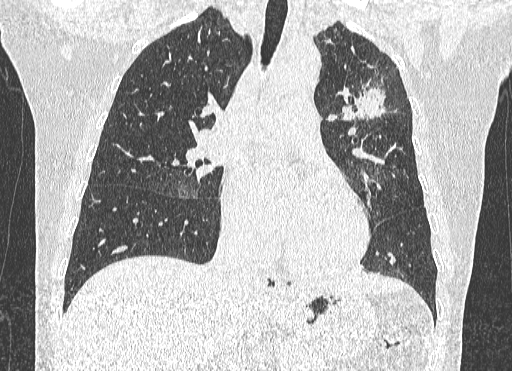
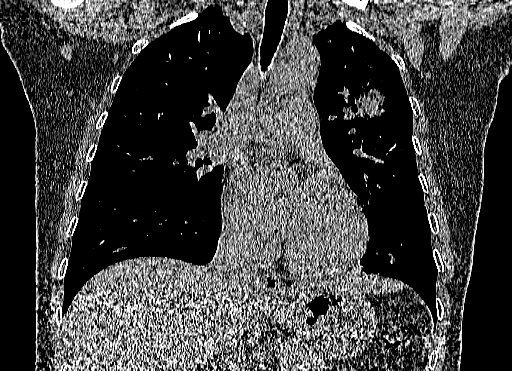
CT of the lungs, coronal reformatted image, lung window, then mediastinal window.
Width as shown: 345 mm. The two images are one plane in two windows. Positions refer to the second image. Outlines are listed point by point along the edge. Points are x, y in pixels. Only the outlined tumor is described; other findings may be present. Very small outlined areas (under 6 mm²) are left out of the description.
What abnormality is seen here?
This plane shows a solid lesion within the left lung, with aerated lung around it, about 25 x 25 mm. Suspicious for primary lung cancer.
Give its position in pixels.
Its outline runs through 374,88 379,89 383,93 385,98 384,106 387,108 387,112 384,115 382,113 378,119 373,119 371,116 369,118 358,118 355,113 356,108 354,97 356,93 358,91 369,91 370,89.